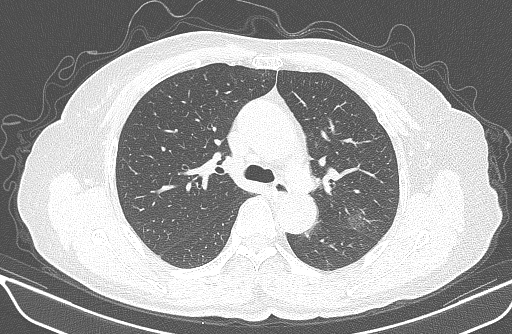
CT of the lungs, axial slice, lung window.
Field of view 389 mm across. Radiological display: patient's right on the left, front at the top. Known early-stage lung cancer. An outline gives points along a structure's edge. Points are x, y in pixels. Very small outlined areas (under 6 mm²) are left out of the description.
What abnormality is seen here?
Nodule in the left lung, surrounded by aerated lung, toward the back, about 20 x 13 mm in this plane. This is the known early-stage lung cancer.
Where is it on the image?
Its outline runs through 362,209 364,210 367,209 369,211 369,213 365,216 367,219 363,222 363,224 358,229 354,230 352,228 353,226 349,221 350,219 349,217 351,215 354,217 359,215.